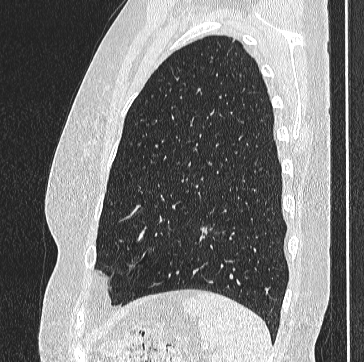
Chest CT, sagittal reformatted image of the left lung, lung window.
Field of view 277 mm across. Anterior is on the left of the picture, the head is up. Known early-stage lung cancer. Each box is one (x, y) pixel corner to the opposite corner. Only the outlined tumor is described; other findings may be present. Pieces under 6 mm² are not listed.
Description: This plane shows a nodule in the lower left lung, surrounded by aerated lung, about 9 by 5 mm. Position: (201, 225) to (206, 236).
Summary: This is the known early-stage lung cancer.